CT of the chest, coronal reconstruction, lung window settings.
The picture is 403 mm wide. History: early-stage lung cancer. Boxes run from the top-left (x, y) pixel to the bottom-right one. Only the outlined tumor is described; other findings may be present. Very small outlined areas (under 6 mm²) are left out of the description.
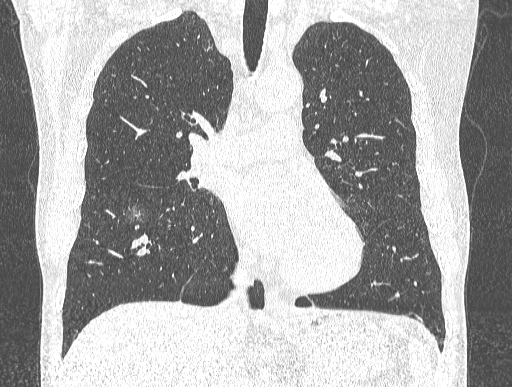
This plane shows a nodule in the right lung, surrounded by aerated lung, about 2.1 x 1.8 cm. It lies within (123, 201) to (147, 223). This is the known early-stage lung cancer.